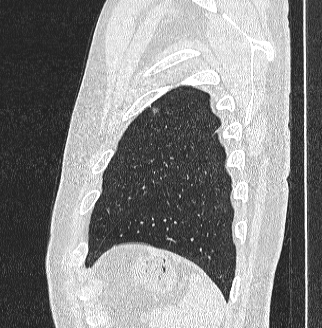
Thoracic CT, sagittal reconstruction through the left lung, lung window settings.
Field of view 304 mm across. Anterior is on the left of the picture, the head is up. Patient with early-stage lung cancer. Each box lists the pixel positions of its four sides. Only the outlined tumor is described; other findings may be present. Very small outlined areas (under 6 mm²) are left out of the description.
Description: Nodule within the left lung, with aerated lung around it, about 10 x 8 mm in this plane. Its bounding box is left=151, top=105, right=159, bottom=114.
Conclusion: In keeping with the known early-stage lung cancer.